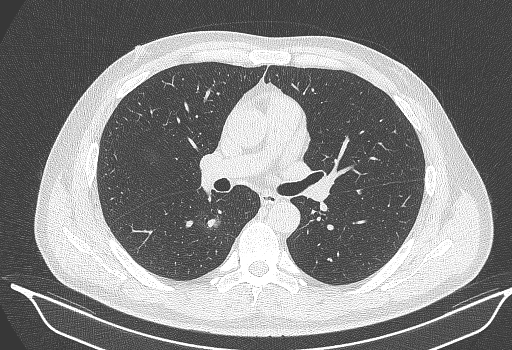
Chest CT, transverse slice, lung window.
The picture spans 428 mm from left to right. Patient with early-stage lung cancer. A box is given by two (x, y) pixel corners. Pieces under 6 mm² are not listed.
This slice shows a nodule in the mid right lung, toward the back, about 15 x 14 mm. This slice lies near the upper end of the tumor. It lies within (206, 214)-(220, 228).